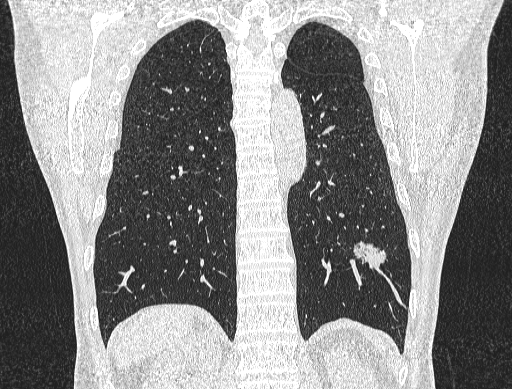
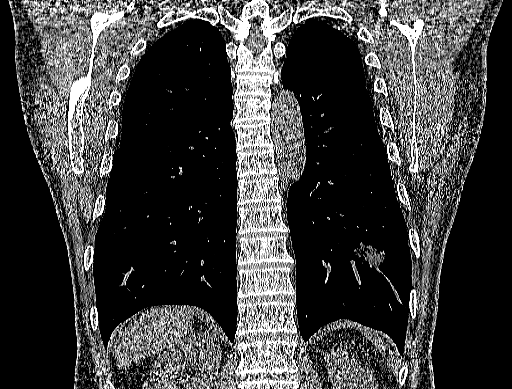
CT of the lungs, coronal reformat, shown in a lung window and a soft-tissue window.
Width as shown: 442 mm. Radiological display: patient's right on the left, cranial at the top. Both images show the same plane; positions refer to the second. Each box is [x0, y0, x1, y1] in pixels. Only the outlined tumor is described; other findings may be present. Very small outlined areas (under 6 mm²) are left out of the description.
There is a mass in the lower left lung, surrounded by aerated lung, measuring about 32 by 22 mm on this plane. Position: [352, 240, 385, 267]. Suspicious for primary lung cancer.